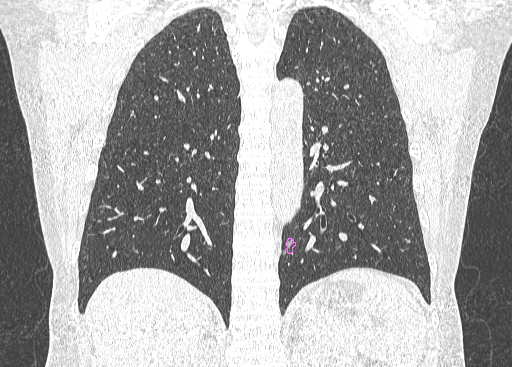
Thoracic CT, coronal reformatted image, lung window.
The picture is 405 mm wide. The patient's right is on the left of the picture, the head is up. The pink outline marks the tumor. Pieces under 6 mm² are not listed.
On this image: A nodule is seen in the lower left lung; it measures about 11 x 6 mm here. Only the margin of the tumor lies in this plane.